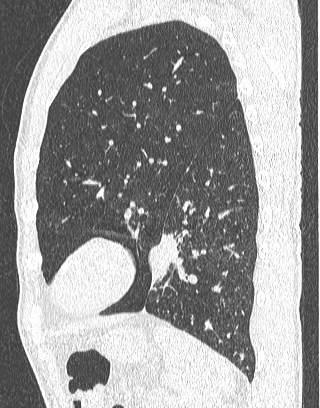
CT of the chest, sagittal reformatted image of the left lung, lung window settings.
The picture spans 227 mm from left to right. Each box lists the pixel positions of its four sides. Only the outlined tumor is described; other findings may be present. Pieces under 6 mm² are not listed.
On this image: Solid mass in the lower left lung, surrounded by aerated lung, about 35 by 21 mm in this plane. Location on the image: left=149, top=235, right=181, bottom=279.
Summary: Suspicious for primary lung cancer.